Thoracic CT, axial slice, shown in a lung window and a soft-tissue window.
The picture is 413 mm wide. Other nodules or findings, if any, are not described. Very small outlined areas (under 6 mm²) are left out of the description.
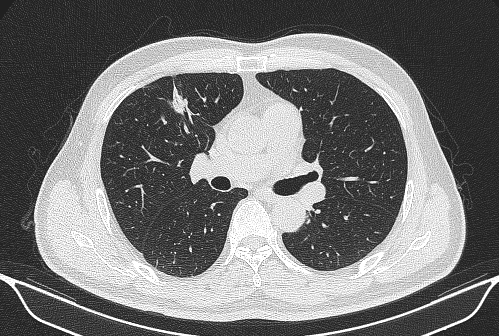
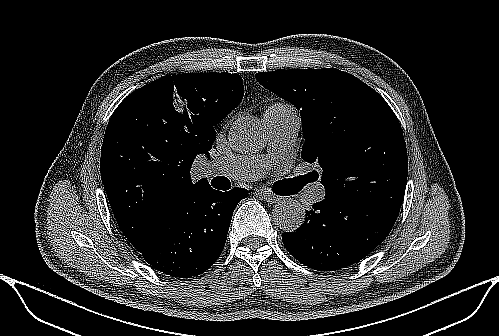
Findings: There is a nodule within the mid right lung, with aerated lung around it, toward the front, measuring about 25 x 16 mm on this slice.
Conclusion: Concerning for primary lung cancer.